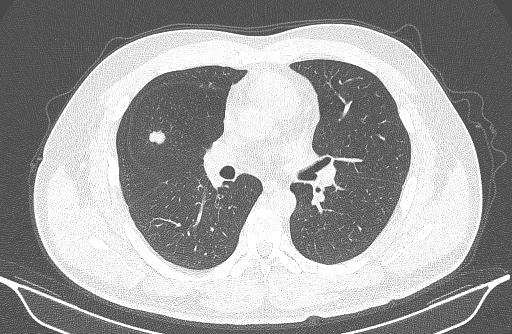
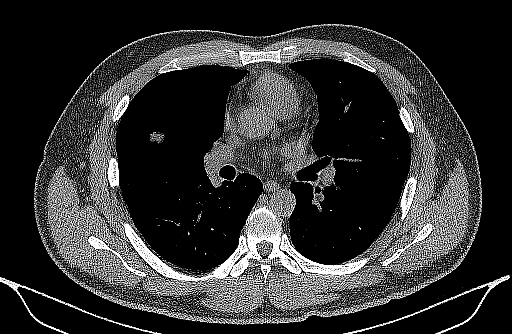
CT of the chest, axial image, lung window, then mediastinal window.
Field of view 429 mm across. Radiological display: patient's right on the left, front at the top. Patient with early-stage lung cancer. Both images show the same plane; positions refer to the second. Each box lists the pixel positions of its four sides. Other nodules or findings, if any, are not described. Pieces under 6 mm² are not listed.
On this image: This slice shows a solid nodule within the mid right lung, with aerated lung around it, about 1.5 x 1.3 cm. It lies within left=149, top=131, right=165, bottom=144.
Summary: This is the known early-stage lung cancer.